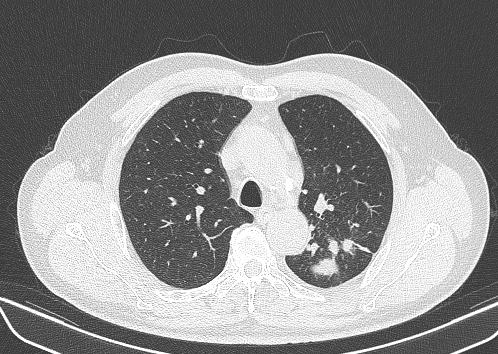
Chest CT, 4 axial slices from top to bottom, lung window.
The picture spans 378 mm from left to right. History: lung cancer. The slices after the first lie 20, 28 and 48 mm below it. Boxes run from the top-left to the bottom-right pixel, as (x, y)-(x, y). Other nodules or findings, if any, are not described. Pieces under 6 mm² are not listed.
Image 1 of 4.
The outlined tumor is cut in three separate parts on this slice. The tumor lies in the upper left lung, surrounded by aerated lung, posteriorly. Part 1 measures about 24 x 18 mm. Part 2 measures about 5 by 4 mm. Part 3 measures about 5 by 4 mm. This slice lies near the upper end of the tumor. Part 1. Location on the image: (308, 254)-(338, 279). Part 2. Its bounding box is (336, 245)-(340, 250). Part 3. Position: (342, 243)-(346, 248).
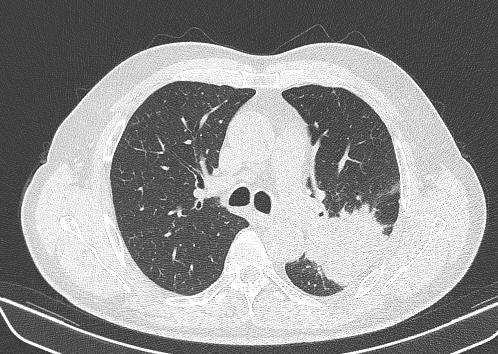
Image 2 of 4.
Solid mass within the left lung, posteriorly, about 67 by 56 mm in this plane. Position: (304, 207)-(389, 285).
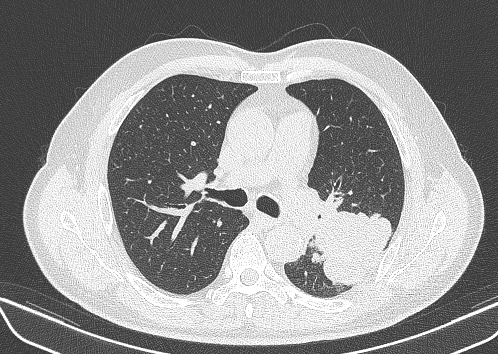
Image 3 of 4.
This slice shows a solid mass within the mid left lung, toward the back, about 67 by 65 mm. It lies within (306, 202)-(391, 285).
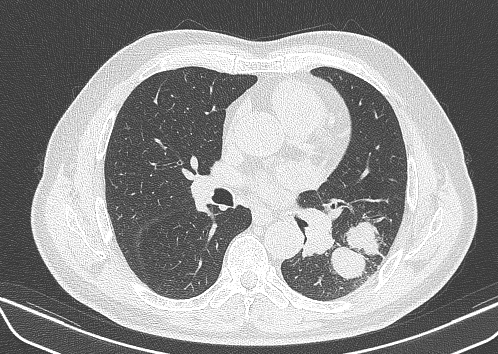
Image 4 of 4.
Two separate areas of tumor are outlined on this slice. The tumor lies in the mid left lung, surrounded by aerated lung, posteriorly. Part 1 measures about 48 x 31 mm. Part 2 measures about 2.9 x 2.0 cm. Part 1. Its bounding box is (329, 222)-(380, 277). Part 2. Location on the image: (308, 216)-(333, 253).
Impression: The solid mass measures 67 by 65 mm at its widest and spans 59 mm craniocaudally. This is the known lung cancer.